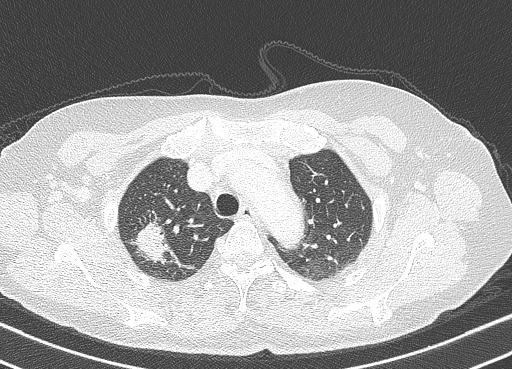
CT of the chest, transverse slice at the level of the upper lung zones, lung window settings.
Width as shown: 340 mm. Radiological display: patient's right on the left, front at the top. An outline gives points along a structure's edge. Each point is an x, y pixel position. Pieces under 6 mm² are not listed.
Findings: Solid mass in the upper right lung, surrounded by aerated lung, toward the back, about 35 x 24 mm in this plane. Outline: 155,217 159,219 158,223 162,233 166,235 165,240 172,251 171,256 176,259 175,265 170,265 168,262 166,265 164,262 159,264 146,256 140,258 137,255 139,250 134,246 133,241 138,231 152,223.
Conclusion: Concerning for primary lung cancer.